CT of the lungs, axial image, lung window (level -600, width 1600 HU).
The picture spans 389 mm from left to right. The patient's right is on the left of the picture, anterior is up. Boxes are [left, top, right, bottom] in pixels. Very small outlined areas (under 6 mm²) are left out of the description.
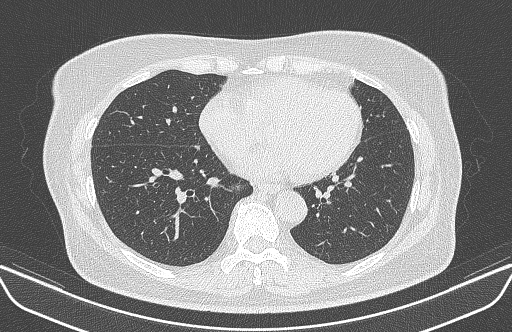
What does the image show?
This slice shows a nodule in the right lung, about 12 by 8 mm. Concerning for primary lung cancer.
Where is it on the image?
It lies within [230, 184, 245, 193].